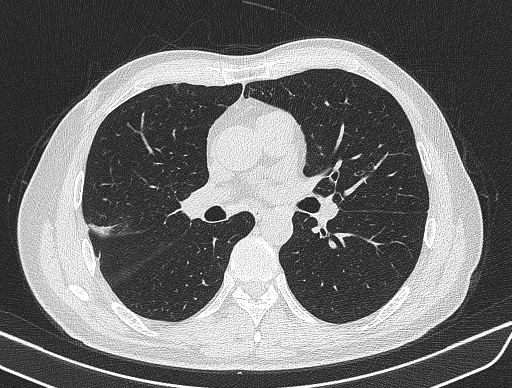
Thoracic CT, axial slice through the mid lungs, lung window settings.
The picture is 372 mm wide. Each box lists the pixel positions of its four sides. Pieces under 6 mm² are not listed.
On this image: Nodule in the mid right lung, surrounded by aerated lung, about 18 x 9 mm in this plane. Its bounding box is left=89, top=225, right=112, bottom=236.
Summary: Suspicious for primary lung cancer.